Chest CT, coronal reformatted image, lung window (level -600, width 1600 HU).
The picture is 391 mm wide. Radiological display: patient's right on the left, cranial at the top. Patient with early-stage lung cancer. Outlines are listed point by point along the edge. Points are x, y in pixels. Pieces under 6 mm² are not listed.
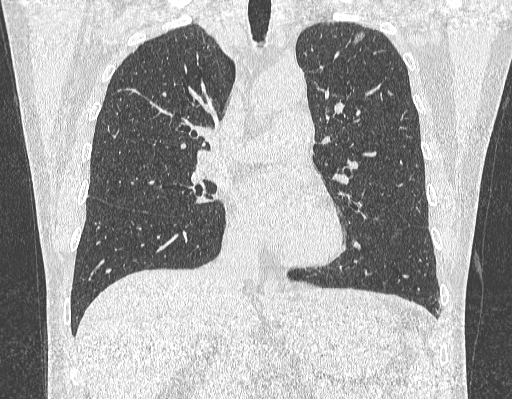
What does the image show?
There is a nodule within the upper left lung, with aerated lung around it, measuring about 13 x 9 mm on this plane. In keeping with the known early-stage lung cancer.
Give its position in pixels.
Its edge follows 358,31 364,31 365,38 363,38 362,41 358,41 357,44 354,44 352,39 354,35 357,34.